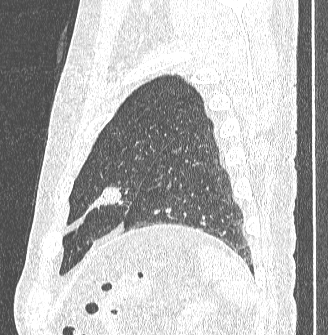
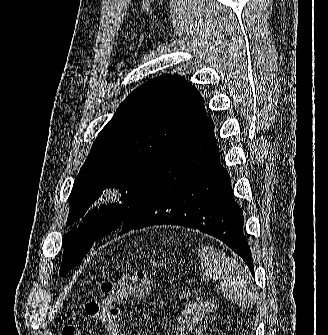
CT of the lungs, sagittal reformatted image through the left lung, shown in a lung window and a soft-tissue window.
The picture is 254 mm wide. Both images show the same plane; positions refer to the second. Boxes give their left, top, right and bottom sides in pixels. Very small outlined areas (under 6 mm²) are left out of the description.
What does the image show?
There is a solid nodule in the lower left lung, surrounded by aerated lung, anteriorly, measuring about 23 by 19 mm on this plane. Primary lung cancer should be considered.
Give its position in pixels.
It lies within left=96, top=184, right=122, bottom=205.